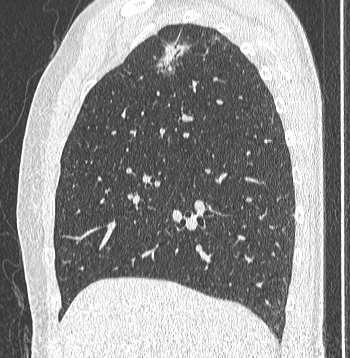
Thoracic CT, sagittal reconstruction through the right lung, lung window settings.
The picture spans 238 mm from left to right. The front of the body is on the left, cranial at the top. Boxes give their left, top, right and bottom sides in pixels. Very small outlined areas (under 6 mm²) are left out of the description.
Nodule in the upper right lung, surrounded by aerated lung, about 32 x 18 mm in this plane. Its bounding box is left=152, top=35, right=190, bottom=77. Concerning for primary lung cancer.